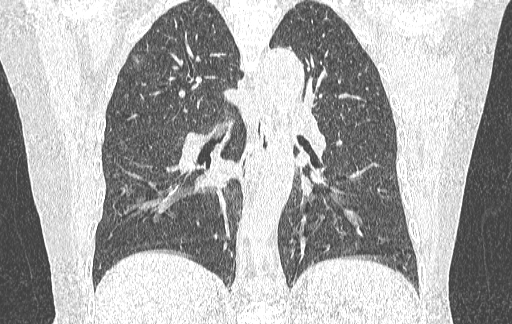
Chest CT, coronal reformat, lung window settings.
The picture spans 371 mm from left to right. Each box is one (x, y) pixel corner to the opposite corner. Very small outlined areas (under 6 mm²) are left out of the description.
FINDINGS: A ground-glass nodule is seen within the upper right lung, with aerated lung around it; it measures about 13 x 12 mm here. It lies within (133, 51) to (146, 67).
Impression: Concerning for primary lung cancer.